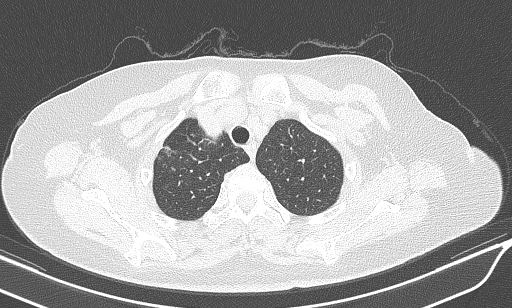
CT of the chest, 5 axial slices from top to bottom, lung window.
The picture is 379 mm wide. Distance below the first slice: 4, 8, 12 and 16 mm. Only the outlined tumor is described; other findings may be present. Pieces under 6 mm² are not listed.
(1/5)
This slice shows a lesion in the upper right lung, about 1.7 x 1.3 cm. This slice lies near the upper end of the tumor.
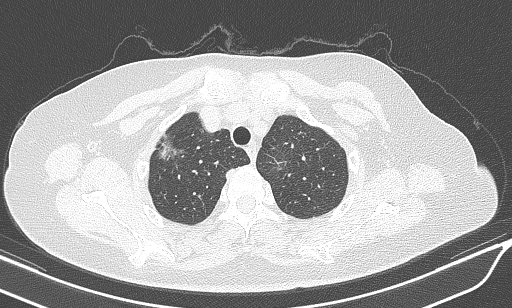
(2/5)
A lesion is seen within the upper right lung, with aerated lung around it; it measures about 2.2 x 1.8 cm here.
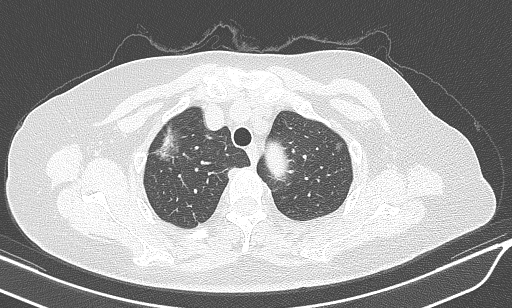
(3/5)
It measures about 28 x 19 mm on this slice.
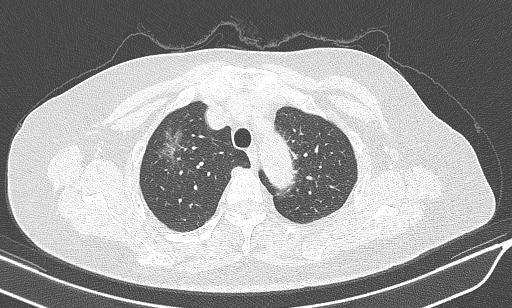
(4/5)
The mass measures about 31 by 22 mm here.
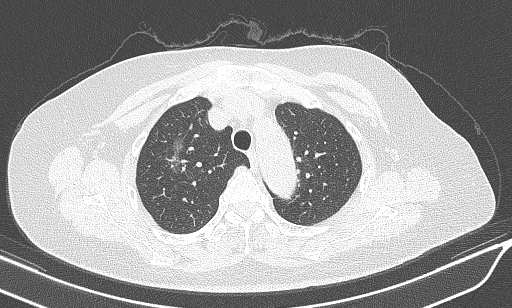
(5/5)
It measures about 24 by 13 mm on this slice.
IMPRESSION: Mass measuring 31 x 22 mm on its widest slice and 27 mm from top to bottom, volume about 4.8 mL. Suspicious for primary lung cancer.